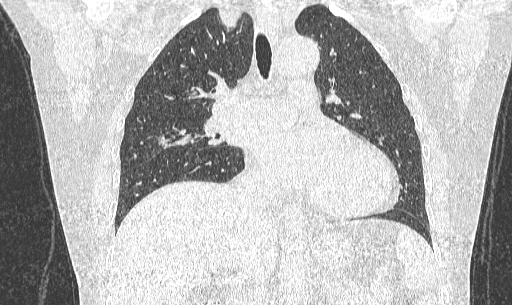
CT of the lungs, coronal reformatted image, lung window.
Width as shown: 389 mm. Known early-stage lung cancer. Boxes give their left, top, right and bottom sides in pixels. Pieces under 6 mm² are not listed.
Description: Nodule within the right lung, with aerated lung around it, about 25 by 12 mm in this plane. Location on the image: left=158, top=133, right=190, bottom=149.
Impression: In keeping with the known early-stage lung cancer.